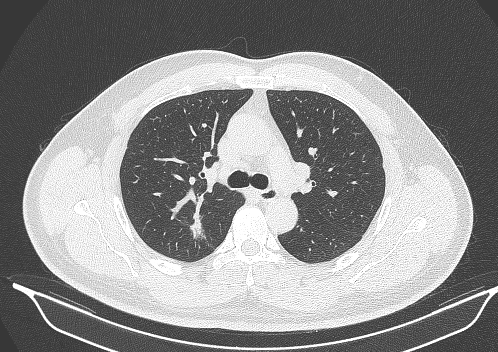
Chest CT, axial slice, lung window settings.
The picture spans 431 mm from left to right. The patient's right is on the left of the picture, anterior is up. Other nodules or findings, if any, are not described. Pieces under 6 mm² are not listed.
On this image: Nodule in the right lung, surrounded by aerated lung, posteriorly, about 27 x 20 mm in this plane.
Conclusion: Suspicious for primary lung cancer.